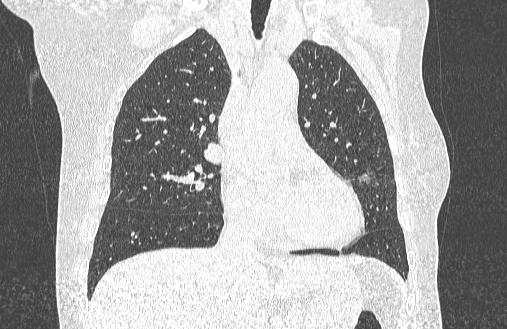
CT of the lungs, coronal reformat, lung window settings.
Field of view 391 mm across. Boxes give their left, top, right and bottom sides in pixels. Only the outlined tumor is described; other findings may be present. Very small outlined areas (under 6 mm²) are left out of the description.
Description: Two separate areas of tumor are outlined on this plane. The tumor lies in the left lung, surrounded by aerated lung. Part 1 measures about 8 by 4 mm. Part 2 measures about 5 x 4 mm. Only the margin of the tumor lies in this plane. Part 1. Location on the image: left=359, top=172, right=365, bottom=180. Part 2. Its bounding box is left=367, top=178, right=370, bottom=183.